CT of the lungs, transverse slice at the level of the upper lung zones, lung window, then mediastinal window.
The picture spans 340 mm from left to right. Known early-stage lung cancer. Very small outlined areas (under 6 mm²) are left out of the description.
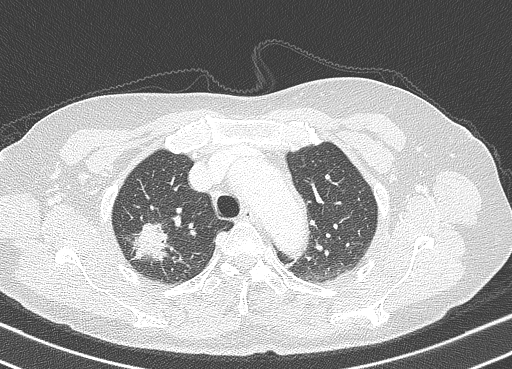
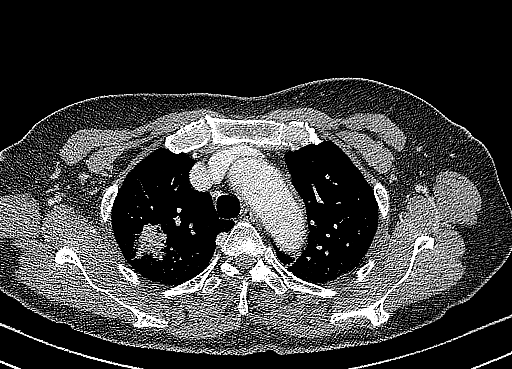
- Findings: This slice shows a solid lesion within the upper right lung, with aerated lung around it, toward the back, about 29 by 24 mm.
- Appearance: It has a median CT number of about 45 HU.
- Impression: This is the known early-stage lung cancer.